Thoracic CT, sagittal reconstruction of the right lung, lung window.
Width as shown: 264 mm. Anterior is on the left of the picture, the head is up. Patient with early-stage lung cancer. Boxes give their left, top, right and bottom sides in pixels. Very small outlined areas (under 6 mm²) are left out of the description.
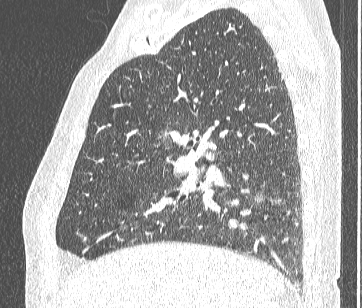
- Findings: There is a nodule within the lower right lung, with aerated lung around it, posteriorly, measuring about 12 x 11 mm on this plane.
- Position: left=254, top=190, right=267, bottom=203.
- Impression: In keeping with the known early-stage lung cancer.